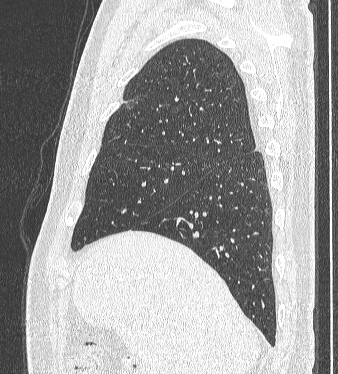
Thoracic CT, sagittal reformat through the right lung, lung window settings.
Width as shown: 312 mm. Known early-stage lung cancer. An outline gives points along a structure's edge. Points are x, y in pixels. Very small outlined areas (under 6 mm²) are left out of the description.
There is a nodule within the right lung, with aerated lung around it, toward the front, measuring about 21 by 17 mm on this plane. Outline: 135,94 138,94 142,100 142,102 138,105 138,110 137,111 126,111 124,109 124,107 121,105 121,103 127,101 130,98 132,98. This is the known early-stage lung cancer.